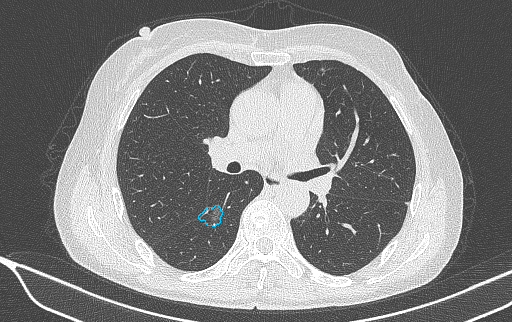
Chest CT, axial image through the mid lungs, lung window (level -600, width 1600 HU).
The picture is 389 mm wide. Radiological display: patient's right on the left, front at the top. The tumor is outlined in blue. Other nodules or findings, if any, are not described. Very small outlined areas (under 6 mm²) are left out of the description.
A nodule is seen in the mid right lung, posteriorly; it measures about 18 x 14 mm here. Primary lung cancer should be considered.